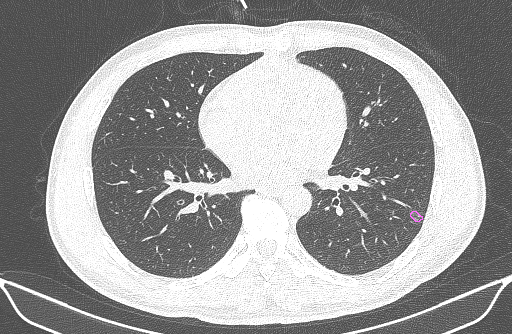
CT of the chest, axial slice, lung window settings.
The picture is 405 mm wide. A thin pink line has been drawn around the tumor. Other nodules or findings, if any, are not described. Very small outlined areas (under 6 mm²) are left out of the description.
Findings: Nodule in the left lung, surrounded by aerated lung, toward the back, about 9 x 6 mm in this plane. This slice lies near the upper end of the tumor.